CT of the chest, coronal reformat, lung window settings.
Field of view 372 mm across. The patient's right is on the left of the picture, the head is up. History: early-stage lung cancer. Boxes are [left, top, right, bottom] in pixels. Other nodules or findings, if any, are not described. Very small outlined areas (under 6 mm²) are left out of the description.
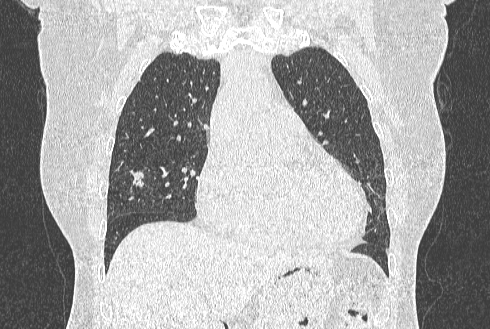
Description: This plane shows a nodule in the right lung, surrounded by aerated lung, about 1.5 x 1.2 cm. It lies within [130, 170, 143, 187].
IMPRESSION: This is the known early-stage lung cancer.